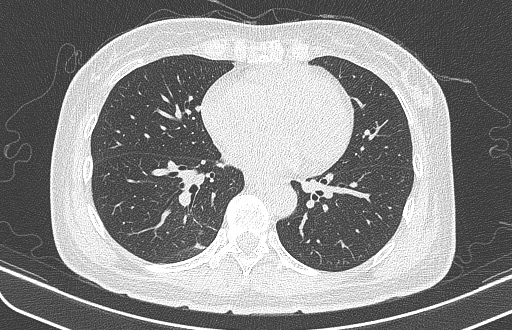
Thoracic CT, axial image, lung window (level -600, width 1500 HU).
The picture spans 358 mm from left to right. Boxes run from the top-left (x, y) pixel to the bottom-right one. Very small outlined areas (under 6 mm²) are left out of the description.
A nodule is seen within the right lung, toward the back; it measures about 6 by 6 mm here. The tumor is larger on the slices above. Location on the image: (198, 229) to (205, 236).